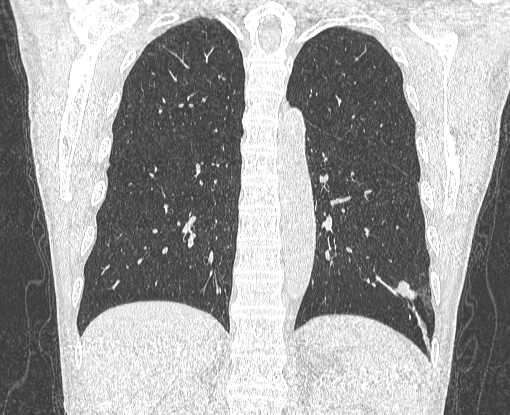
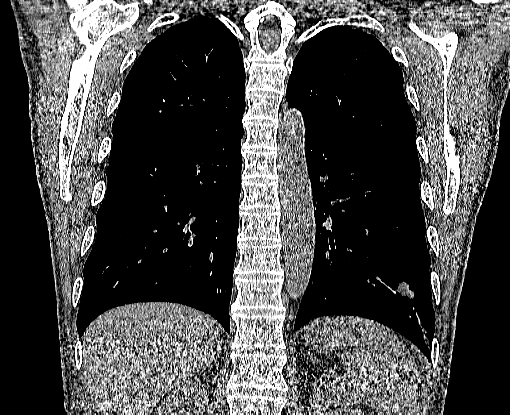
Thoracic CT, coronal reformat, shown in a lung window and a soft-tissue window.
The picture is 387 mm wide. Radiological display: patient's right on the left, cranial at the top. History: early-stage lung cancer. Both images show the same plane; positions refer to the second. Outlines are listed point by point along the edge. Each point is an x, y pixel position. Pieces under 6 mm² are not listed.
{"findings": "There is a nodule in the lower left lung, surrounded by aerated lung, measuring about 19 by 13 mm on this plane.", "position": "401,279 404,279 408,283 409,287 412,288 414,291 415,295 412,300 408,298 407,296 399,296 397,294 396,288.", "impression": "In keeping with the known early-stage lung cancer."}